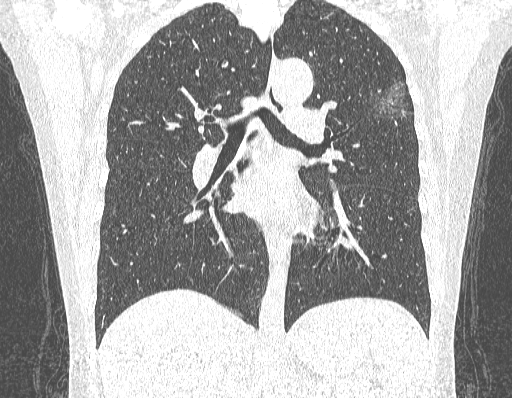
Thoracic CT, coronal reconstruction, lung window.
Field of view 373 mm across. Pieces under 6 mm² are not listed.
FINDINGS: A mass is seen in the upper left lung, surrounded by aerated lung; it measures about 32 by 26 mm here.
Conclusion: Concerning for primary lung cancer.